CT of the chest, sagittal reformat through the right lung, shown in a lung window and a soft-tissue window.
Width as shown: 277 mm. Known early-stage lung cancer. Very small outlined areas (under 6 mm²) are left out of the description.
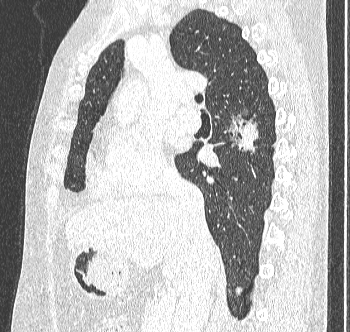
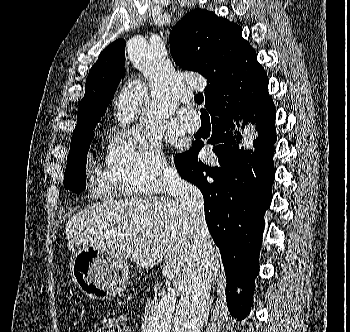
FINDINGS: There is a solid mass in the mid right lung, posteriorly, measuring about 40 by 27 mm on this plane.
Conclusion: In keeping with the known early-stage lung cancer.